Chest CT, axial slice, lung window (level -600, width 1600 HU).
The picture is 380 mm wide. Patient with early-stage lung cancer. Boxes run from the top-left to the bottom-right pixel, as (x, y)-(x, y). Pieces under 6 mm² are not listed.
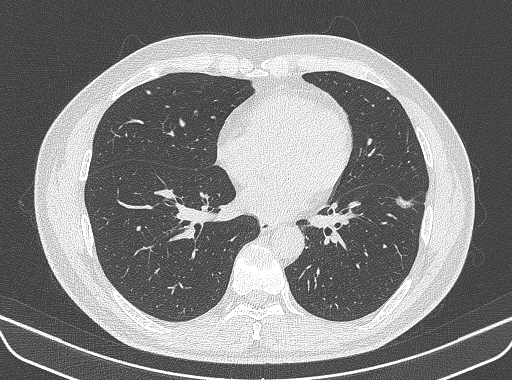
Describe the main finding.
There is a nodule in the left lung, surrounded by aerated lung, measuring about 15 by 12 mm on this slice. This is the known early-stage lung cancer.
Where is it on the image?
Its bounding box is (395, 194)-(414, 209).